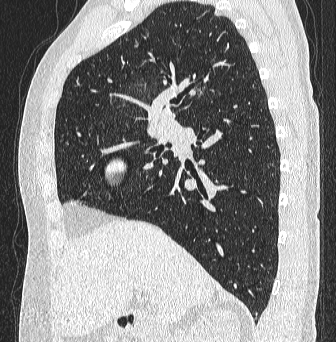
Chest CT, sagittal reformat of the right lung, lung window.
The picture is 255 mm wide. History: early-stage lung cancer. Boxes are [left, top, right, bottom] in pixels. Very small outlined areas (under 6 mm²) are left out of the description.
On this image: A nodule is seen within the right lung, with aerated lung around it; it measures about 12 x 6 mm here. Only the margin of the tumor lies in this plane. Location on the image: [187, 91, 201, 96].